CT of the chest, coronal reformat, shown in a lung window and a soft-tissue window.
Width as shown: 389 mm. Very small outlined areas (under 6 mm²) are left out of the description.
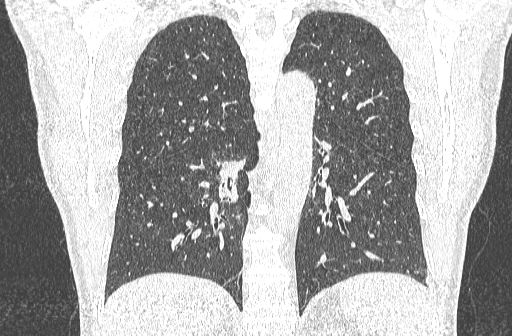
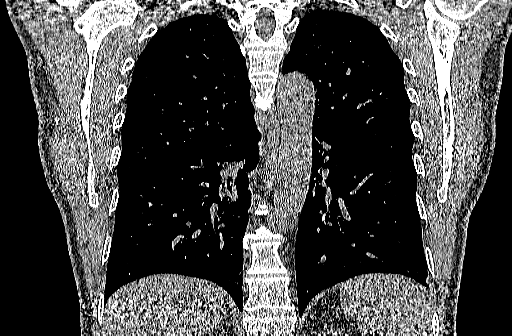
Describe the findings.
This plane shows a nodule within the right lung, about 3.9 x 2.4 cm. Concerning for primary lung cancer.